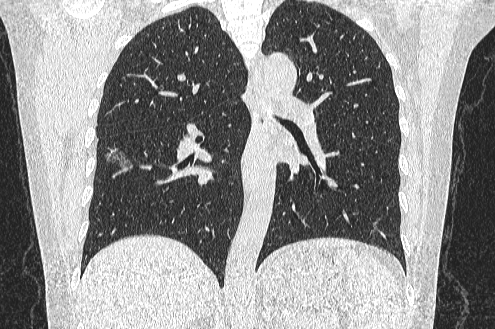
CT of the chest, coronal reconstruction, lung window.
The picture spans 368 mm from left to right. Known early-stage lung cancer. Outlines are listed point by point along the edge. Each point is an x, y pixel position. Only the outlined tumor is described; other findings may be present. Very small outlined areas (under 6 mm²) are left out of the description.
Findings: Nodule within the mid right lung, with aerated lung around it, about 2.2 x 1.4 cm in this plane. Its edge follows 108,149 116,149 117,151 123,151 125,153 125,158 130,161 131,166 127,167 124,170 122,166 117,166 115,163 108,163 108,161 105,159 105,153 108,151.
Impression: In keeping with the known early-stage lung cancer.